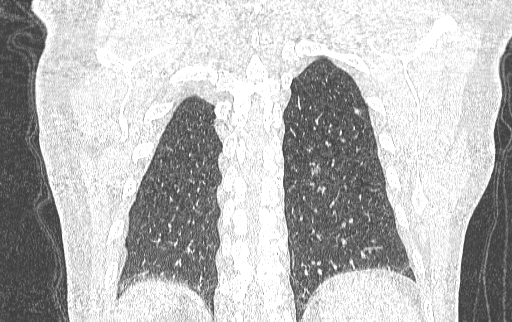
Thoracic CT, coronal reconstruction, lung window (level -650, width 1500 HU).
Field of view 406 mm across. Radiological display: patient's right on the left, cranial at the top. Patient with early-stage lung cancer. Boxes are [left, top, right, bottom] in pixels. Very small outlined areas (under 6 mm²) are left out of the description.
On this image: There is a nodule in the left lung, surrounded by aerated lung, measuring about 12 x 10 mm on this plane. It lies within [312, 163, 323, 174].
Impression: In keeping with the known early-stage lung cancer.